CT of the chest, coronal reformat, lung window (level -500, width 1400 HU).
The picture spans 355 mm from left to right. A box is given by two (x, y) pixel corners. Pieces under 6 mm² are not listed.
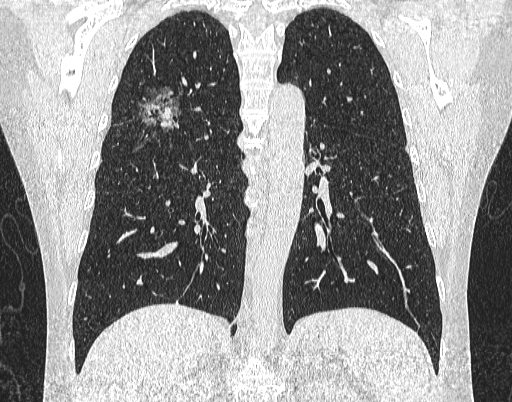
- Findings: A mass is seen in the right lung, surrounded by aerated lung; it measures about 33 x 32 mm here.
- Position: It lies within (137, 87)-(179, 130).
- Impression: Suspicious for primary lung cancer.